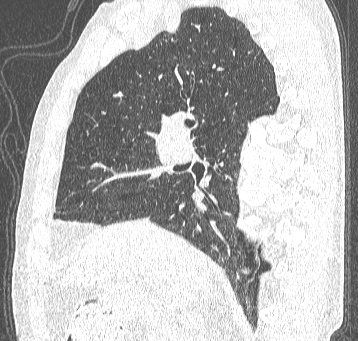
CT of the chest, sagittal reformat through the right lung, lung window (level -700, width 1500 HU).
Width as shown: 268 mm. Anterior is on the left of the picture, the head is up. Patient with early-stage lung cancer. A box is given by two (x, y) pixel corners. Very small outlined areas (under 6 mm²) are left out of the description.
Findings: This plane shows a nodule in the upper right lung, surrounded by aerated lung, about 1.8 x 1.5 cm. Location on the image: (169, 57)-(191, 74).
IMPRESSION: This is the known early-stage lung cancer.